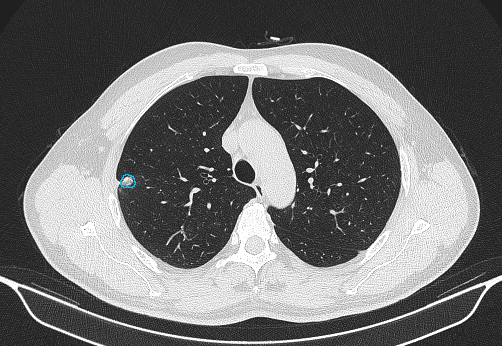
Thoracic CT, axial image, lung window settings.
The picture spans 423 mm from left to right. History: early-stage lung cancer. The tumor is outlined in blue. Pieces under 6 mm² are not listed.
Findings: This slice shows a nodule in the upper right lung, surrounded by aerated lung, about 1.2 x 1.0 cm.
Summary: This is the known early-stage lung cancer.